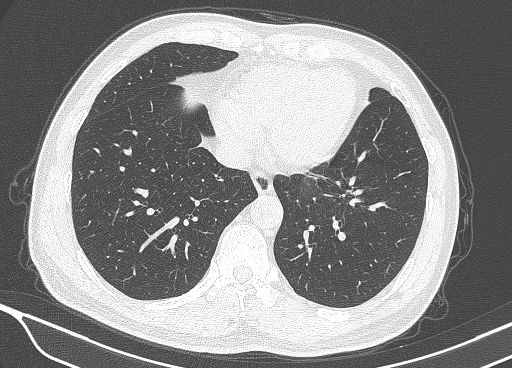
Thoracic CT, axial image, lung window (level -650, width 1500 HU).
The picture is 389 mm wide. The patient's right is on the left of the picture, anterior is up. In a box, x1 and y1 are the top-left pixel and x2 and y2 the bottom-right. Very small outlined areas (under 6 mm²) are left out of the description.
Two separate areas of tumor are outlined on this slice. The tumor lies within the lower left lung. Part 1 measures about 17 x 10 mm. Part 2 measures about 12 by 6 mm. Part 1. Location on the image: x1=343 y1=185 x2=362 y2=198. Part 2. Location on the image: x1=349 y1=198 x2=363 y2=205. Suspicious for primary lung cancer.